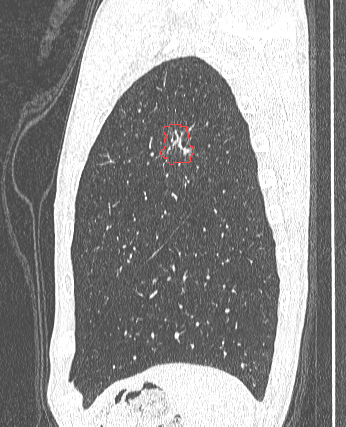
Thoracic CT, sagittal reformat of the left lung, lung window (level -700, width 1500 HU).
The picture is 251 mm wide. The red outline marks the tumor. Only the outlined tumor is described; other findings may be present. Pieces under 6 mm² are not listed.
On this image: Nodule within the left lung, with aerated lung around it, about 31 x 26 mm in this plane.
Impression: Primary lung cancer should be considered.